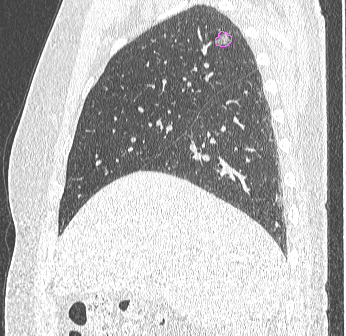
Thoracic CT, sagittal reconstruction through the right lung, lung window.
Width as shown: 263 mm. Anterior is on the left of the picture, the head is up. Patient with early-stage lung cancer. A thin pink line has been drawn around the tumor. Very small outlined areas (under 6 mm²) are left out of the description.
Description: Nodule in the upper right lung, surrounded by aerated lung, posteriorly, about 1.2 x 1.1 cm in this plane.
Impression: This is the known early-stage lung cancer.